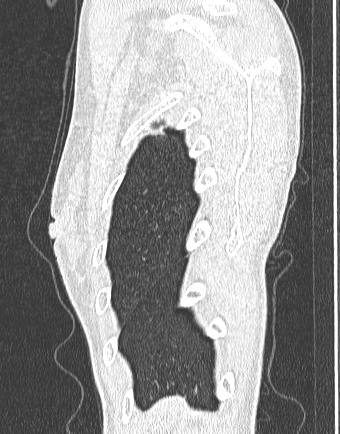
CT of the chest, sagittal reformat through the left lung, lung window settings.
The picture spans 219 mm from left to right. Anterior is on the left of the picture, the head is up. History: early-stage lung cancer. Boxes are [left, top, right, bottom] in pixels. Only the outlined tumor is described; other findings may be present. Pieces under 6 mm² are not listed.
A nodule is seen in the left lung; it measures about 7 by 6 mm here. This plane passes near the tumor's edge. It lies within [158, 135, 167, 142].